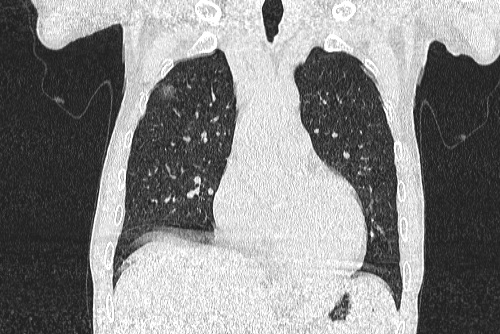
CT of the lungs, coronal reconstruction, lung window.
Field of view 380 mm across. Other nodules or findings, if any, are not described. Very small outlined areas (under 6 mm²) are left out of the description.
- Findings: Pure ground-glass nodule in the upper right lung, surrounded by aerated lung, about 16 x 15 mm in this plane.
- Impression: Primary lung cancer should be considered.